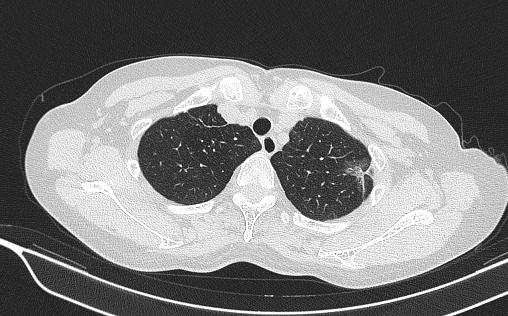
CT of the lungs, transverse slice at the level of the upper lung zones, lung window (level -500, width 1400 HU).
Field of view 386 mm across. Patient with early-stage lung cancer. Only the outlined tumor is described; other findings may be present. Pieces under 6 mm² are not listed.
Findings: A nodule is seen in the upper left lung; it measures about 2.5 x 2.1 cm here.
Conclusion: In keeping with the known early-stage lung cancer.